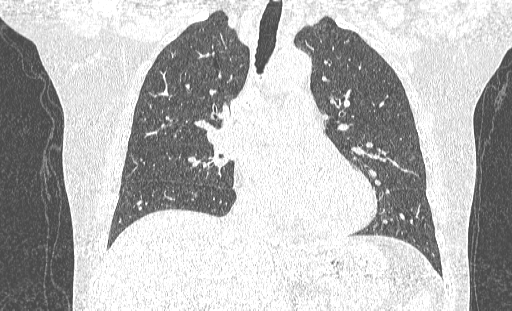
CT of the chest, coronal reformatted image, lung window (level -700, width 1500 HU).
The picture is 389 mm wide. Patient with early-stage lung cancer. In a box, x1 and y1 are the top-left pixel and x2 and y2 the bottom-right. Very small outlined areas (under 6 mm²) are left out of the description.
{"findings": "There is a nodule within the upper right lung, with aerated lung around it, measuring about 7 by 5 mm on this plane. This plane passes near the tumor's edge.", "position": "It lies within x1=187 y1=62 x2=193 y2=69."}